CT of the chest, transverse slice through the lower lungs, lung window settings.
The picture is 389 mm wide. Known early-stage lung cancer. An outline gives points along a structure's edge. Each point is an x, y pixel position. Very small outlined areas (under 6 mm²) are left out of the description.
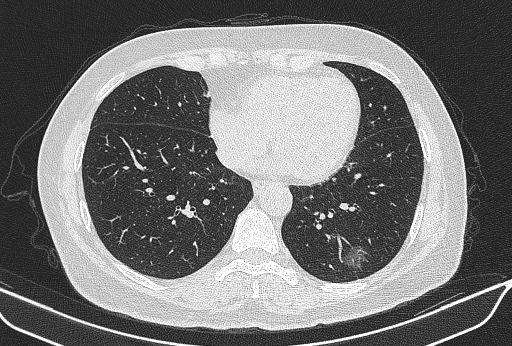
A nodule is seen within the lower left lung, with aerated lung around it, posteriorly; it measures about 21 x 21 mm here. Its outline runs through 360,244 363,245 364,247 365,254 363,257 368,263 358,270 355,264 354,266 346,264 344,263 342,258 346,253 349,252 350,247 352,246 357,247. In keeping with the known early-stage lung cancer.